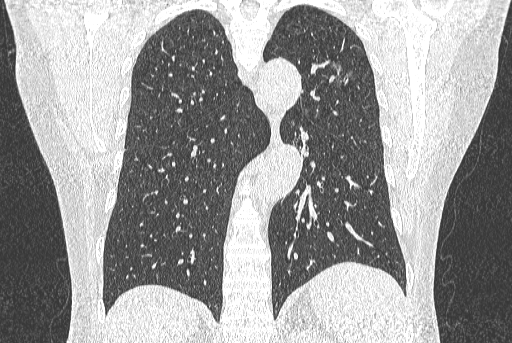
CT of the lungs, coronal reformatted image, lung window.
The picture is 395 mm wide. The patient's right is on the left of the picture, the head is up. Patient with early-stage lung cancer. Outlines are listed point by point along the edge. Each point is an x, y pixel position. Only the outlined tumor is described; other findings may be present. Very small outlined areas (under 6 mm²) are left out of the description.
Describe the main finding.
This plane shows a nodule in the upper left lung, surrounded by aerated lung, about 23 x 18 mm. In keeping with the known early-stage lung cancer.
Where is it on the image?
Outline: 334,61 339,61 345,70 353,70 353,75 355,79 353,82 350,82 347,87 344,87 342,85 340,86 336,85 335,82 337,75 335,73 335,70 332,68 332,62.